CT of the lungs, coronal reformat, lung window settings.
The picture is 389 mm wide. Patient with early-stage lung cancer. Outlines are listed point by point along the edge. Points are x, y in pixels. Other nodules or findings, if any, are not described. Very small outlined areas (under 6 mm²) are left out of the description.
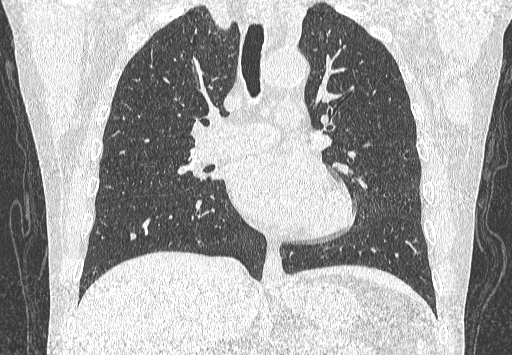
On this image: Nodule in the upper left lung, surrounded by aerated lung, about 12 by 8 mm in this plane. This plane passes near the tumor's edge. Its edge follows (319, 30) (322, 30) (324, 35) (328, 37) (327, 42) (319, 40) (318, 38).